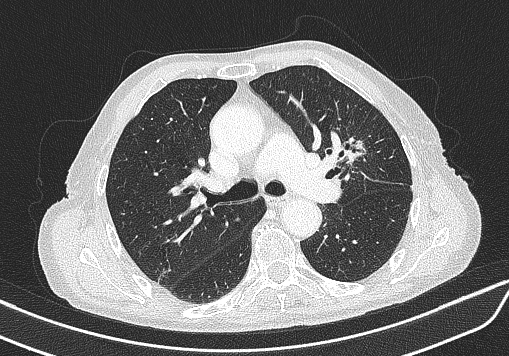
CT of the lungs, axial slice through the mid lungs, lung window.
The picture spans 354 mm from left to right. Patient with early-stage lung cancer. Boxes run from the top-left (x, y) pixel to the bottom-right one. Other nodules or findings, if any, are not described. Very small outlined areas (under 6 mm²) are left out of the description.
On this image: The outlined tumor is cut in two separate parts on this slice. The tumor lies in the mid left lung. Part 1 measures about 21 by 18 mm. Part 2 measures about 6 by 4 mm. The tumor is larger on the slices above. Part 1. It lies within (340, 136) to (369, 160). Part 2. Location on the image: (349, 164) to (353, 172).